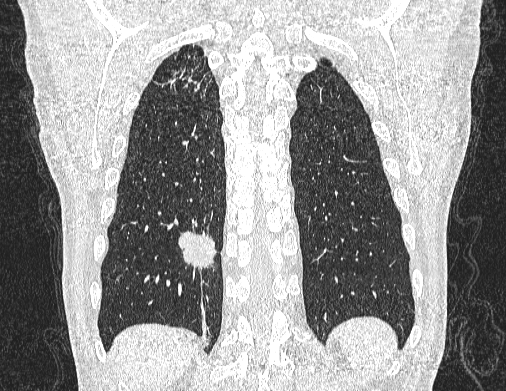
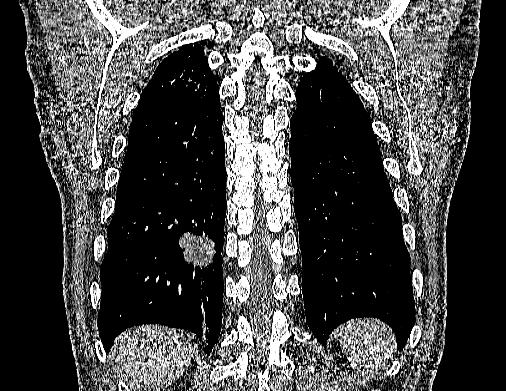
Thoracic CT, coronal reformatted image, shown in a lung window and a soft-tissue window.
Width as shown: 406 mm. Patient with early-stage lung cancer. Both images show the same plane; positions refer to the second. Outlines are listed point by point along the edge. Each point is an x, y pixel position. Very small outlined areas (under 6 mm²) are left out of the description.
There is a solid mass within the lower right lung, with aerated lung around it, measuring about 3.9 x 3.0 cm on this plane. It has a median attenuation of about 35 HU. Outline: 183,230 188,230 192,233 194,230 199,230 202,235 211,235 213,241 216,244 217,253 215,255 215,261 210,267 207,268 206,272 202,273 197,269 186,266 183,252 177,247 178,239. This is the known early-stage lung cancer.